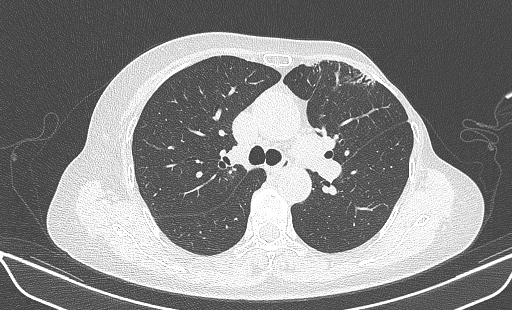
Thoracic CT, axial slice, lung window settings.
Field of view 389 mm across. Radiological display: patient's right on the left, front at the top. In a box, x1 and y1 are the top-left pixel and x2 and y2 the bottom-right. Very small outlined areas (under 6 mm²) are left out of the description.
FINDINGS: This slice shows a lesion within the right lung, about 11 by 9 mm. This slice lies near the lower end of the tumor. It lies within x1=228 y1=168 x2=240 y2=180.